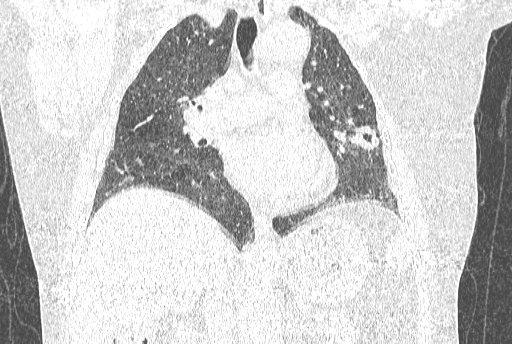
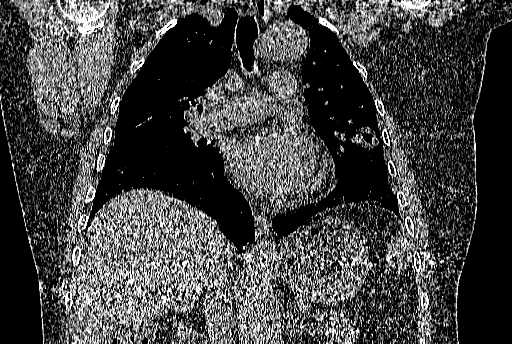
CT of the chest, coronal reconstruction, lung window, then mediastinal window.
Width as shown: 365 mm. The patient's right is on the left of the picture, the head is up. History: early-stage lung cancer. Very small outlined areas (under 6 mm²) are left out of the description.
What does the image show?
This plane shows a nodule within the mid left lung, about 2.2 x 2.1 cm. In keeping with the known early-stage lung cancer.